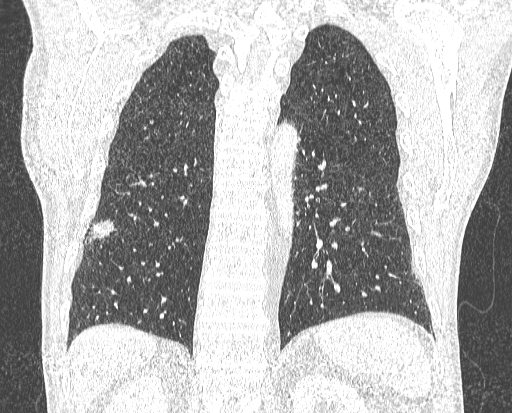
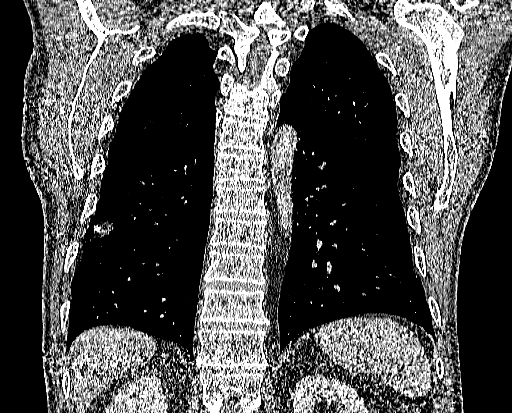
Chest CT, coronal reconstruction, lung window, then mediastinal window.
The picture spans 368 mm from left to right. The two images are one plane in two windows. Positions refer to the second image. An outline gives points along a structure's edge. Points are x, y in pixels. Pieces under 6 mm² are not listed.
FINDINGS: There is a nodule within the lower right lung, with aerated lung around it, measuring about 1.8 x 1.5 cm on this plane. Its edge follows 102,217 105,217 107,220 111,220 115,225 115,230 111,231 107,238 103,237 96,238 93,227 94,225 98,224.
Impression: Concerning for primary lung cancer.